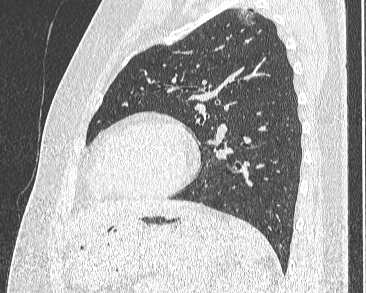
Thoracic CT, sagittal reformat through the left lung, lung window.
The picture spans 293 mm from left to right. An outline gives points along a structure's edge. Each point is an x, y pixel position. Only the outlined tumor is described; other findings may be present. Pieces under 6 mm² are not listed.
On this image: This plane shows a nodule within the upper left lung, about 1.7 x 1.7 cm. Outline: 242,9 248,9 250,11 256,12 253,25 247,26 241,25 238,12.
IMPRESSION: Primary lung cancer should be considered.